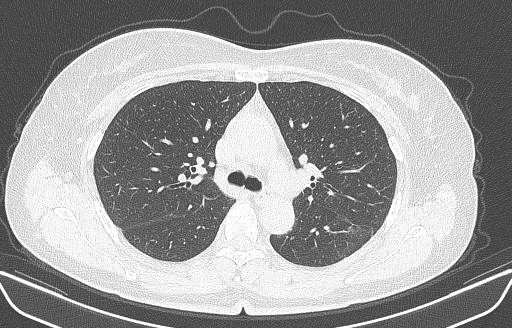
CT of the lungs, axial slice, lung window.
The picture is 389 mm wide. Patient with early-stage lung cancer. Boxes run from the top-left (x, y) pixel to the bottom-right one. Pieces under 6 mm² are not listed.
On this image: Nodule in the left lung, surrounded by aerated lung, posteriorly, about 10 by 6 mm in this plane. This slice lies near the upper end of the tumor. Its bounding box is (350, 226) to (356, 238).